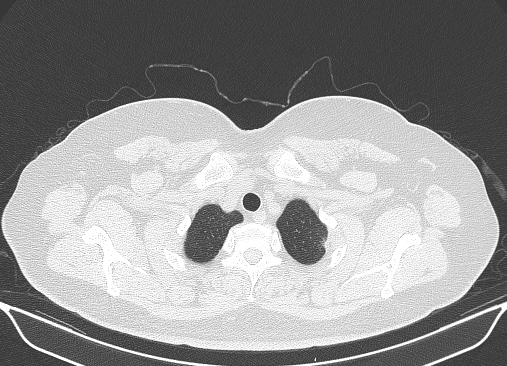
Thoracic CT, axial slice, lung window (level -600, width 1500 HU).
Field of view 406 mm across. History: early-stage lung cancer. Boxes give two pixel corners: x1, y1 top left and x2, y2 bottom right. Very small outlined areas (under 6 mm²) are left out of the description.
Description: There is a nodule in the upper left lung, measuring about 11 by 9 mm on this slice. The tumor is larger on the slices below. Position: x1=316 y1=241 x2=329 y2=251.